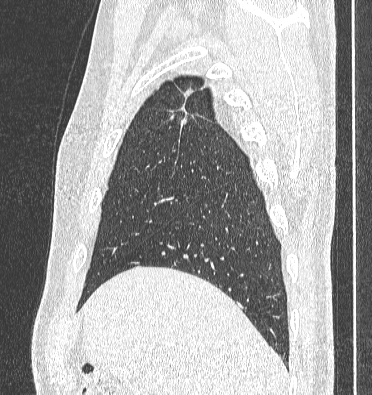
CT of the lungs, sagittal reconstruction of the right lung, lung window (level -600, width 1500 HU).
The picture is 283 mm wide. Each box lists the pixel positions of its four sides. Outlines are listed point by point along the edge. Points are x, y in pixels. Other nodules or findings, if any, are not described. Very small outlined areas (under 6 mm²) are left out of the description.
Description: The outlined tumor is cut in two separate parts on this plane. The tumor lies within the right lung, with aerated lung around it. Part 1 measures about 17 by 14 mm. Part 2 measures about 5 by 3 mm. This plane passes near the tumor's edge. Part 1. Its edge follows (182, 104) (185, 105) (188, 112) (188, 115) (185, 117) (187, 121) (185, 125) (182, 125) (180, 123) (182, 117) (184, 116) (182, 112) (180, 114) (176, 114) (173, 120) (171, 119) (171, 116) (175, 112) (175, 108) (181, 107). Part 2. Location on the image: left=183, top=93, right=186, bottom=99.